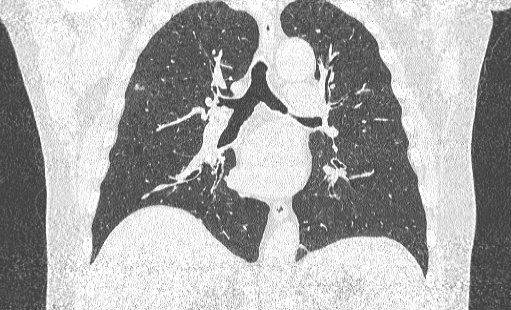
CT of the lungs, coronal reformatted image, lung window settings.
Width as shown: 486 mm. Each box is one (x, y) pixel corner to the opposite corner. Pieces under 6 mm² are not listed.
On this image: Nodule in the right lung, surrounded by aerated lung, about 16 x 10 mm in this plane. Position: (131, 81) to (144, 93).
IMPRESSION: Suspicious for primary lung cancer.